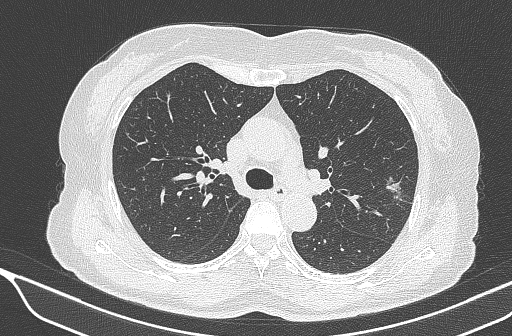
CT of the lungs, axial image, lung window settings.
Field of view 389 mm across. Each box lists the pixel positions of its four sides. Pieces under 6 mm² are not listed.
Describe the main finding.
This slice shows a nodule in the left lung, surrounded by aerated lung, about 17 by 12 mm. Primary lung cancer should be considered.
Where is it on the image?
Location on the image: left=386, top=178, right=401, bottom=199.